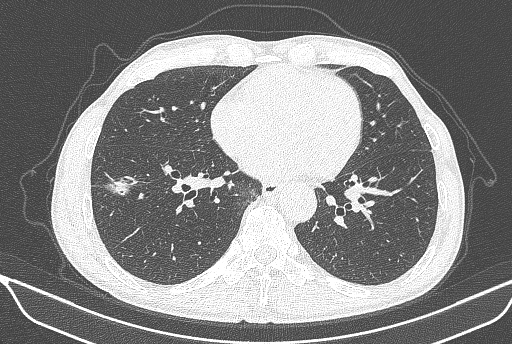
Thoracic CT, axial image at the level of the lower lung zones, lung window (level -650, width 1500 HU).
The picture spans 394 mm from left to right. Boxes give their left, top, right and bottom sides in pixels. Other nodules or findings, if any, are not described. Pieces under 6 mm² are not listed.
On this image: A lesion is seen within the lower right lung, with aerated lung around it; it measures about 23 x 19 mm here. Location on the image: left=107, top=175, right=136, bottom=198.
Conclusion: Suspicious for primary lung cancer.